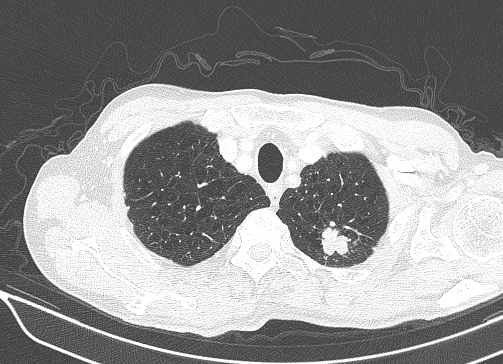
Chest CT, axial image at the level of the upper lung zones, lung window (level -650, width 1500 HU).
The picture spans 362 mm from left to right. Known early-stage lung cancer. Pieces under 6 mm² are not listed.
Solid nodule in the upper left lung, surrounded by aerated lung, toward the back, about 24 by 21 mm in this plane. This is the known early-stage lung cancer.